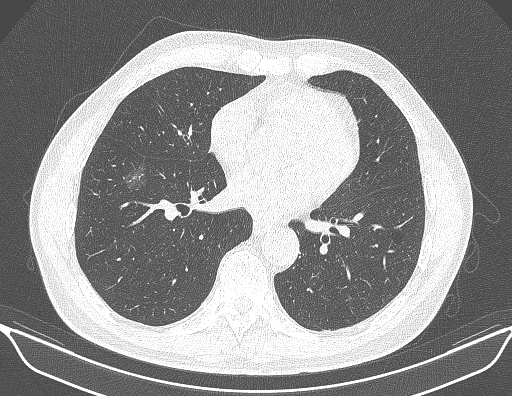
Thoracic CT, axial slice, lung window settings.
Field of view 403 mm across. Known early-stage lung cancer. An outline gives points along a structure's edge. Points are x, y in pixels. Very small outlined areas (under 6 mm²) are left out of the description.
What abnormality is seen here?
There is a nodule in the right lung, surrounded by aerated lung, measuring about 24 by 20 mm on this slice. In keeping with the known early-stage lung cancer.
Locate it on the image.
Its edge follows (134, 164) (138, 164) (139, 166) (143, 166) (145, 168) (144, 170) (145, 171) (144, 176) (145, 184) (139, 193) (140, 189) (137, 186) (135, 186) (132, 190) (131, 188) (127, 187) (123, 181) (123, 179) (125, 177) (127, 177) (131, 171) (134, 170) (133, 167).